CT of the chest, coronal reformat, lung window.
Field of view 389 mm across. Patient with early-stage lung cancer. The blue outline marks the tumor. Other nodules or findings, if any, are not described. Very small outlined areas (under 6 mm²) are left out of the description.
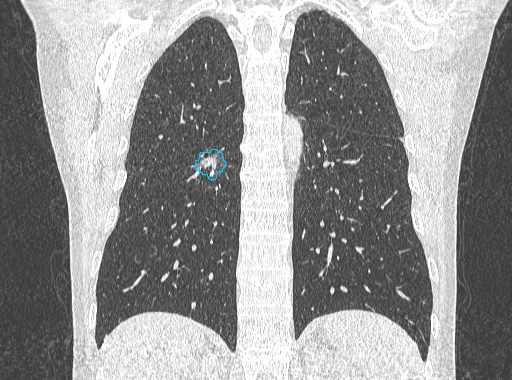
This plane shows a nodule within the mid right lung, with aerated lung around it, about 2.3 x 2.2 cm. This is the known early-stage lung cancer.